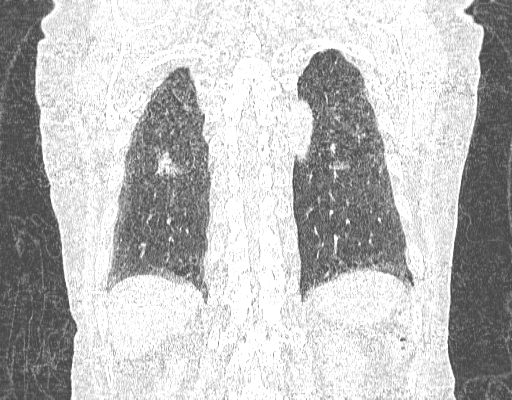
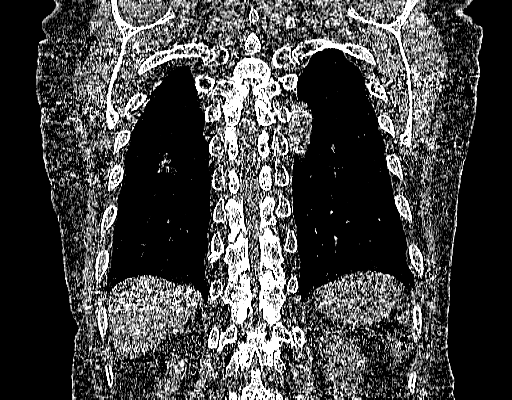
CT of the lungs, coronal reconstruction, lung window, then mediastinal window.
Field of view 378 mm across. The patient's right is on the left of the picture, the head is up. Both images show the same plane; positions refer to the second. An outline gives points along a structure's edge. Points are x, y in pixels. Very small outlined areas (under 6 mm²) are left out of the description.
Description: This plane shows a solid nodule within the right lung, with aerated lung around it, about 15 x 14 mm. Outline: (160, 153) (170, 154) (172, 156) (171, 167) (169, 170) (164, 167) (162, 168) (158, 167) (158, 158).
Summary: Suspicious for primary lung cancer.